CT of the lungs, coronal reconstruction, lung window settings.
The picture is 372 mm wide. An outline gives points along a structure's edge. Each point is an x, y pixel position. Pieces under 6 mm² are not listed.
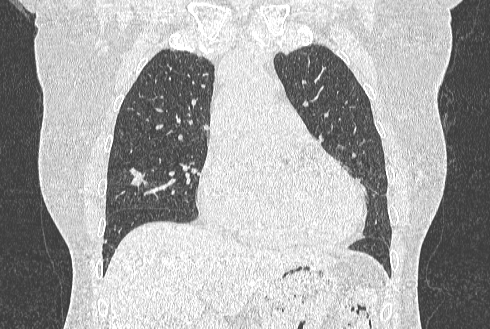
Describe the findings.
There is a solid nodule within the right lung, with aerated lung around it, measuring about 18 x 13 mm on this plane. Primary lung cancer should be considered.
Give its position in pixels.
Its edge follows 131,167 136,171 140,171 144,175 145,185 132,185 130,179.